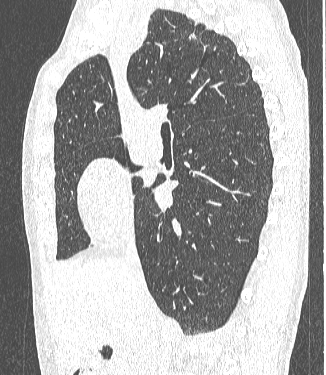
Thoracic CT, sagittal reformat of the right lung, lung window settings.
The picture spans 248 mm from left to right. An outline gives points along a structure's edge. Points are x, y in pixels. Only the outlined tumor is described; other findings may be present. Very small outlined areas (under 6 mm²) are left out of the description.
- Findings: There is a nodule within the upper right lung, measuring about 15 by 12 mm on this plane.
- Position: 189,32 199,32 200,37 203,38 203,44 198,45 191,44 188,37.
- Impression: Suspicious for primary lung cancer.